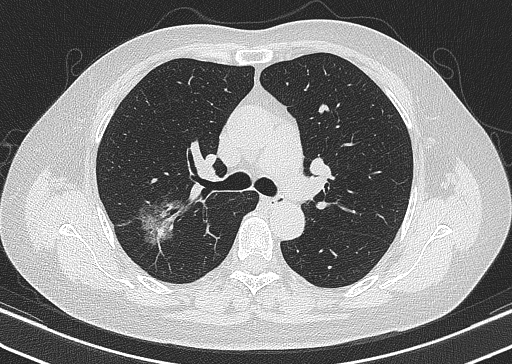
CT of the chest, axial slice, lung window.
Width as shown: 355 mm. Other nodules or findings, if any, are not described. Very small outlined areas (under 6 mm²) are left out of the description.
Findings: Mass in the right lung, surrounded by aerated lung, toward the back, about 3.8 x 3.0 cm in this plane.
Summary: Suspicious for primary lung cancer.